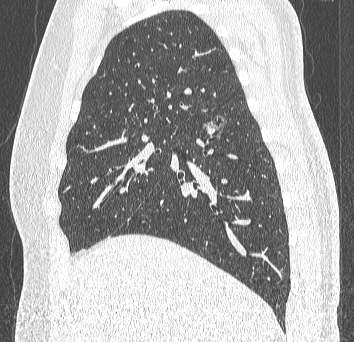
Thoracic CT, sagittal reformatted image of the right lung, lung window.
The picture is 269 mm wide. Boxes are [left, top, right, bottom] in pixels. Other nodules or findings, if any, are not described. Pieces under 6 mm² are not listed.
Findings: This plane shows a nodule in the mid right lung, surrounded by aerated lung, posteriorly, about 20 x 15 mm. Position: [203, 115, 226, 133].
Conclusion: Suspicious for primary lung cancer.